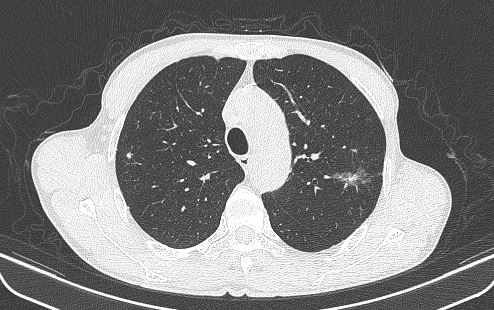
Thoracic CT, axial image through the upper lungs, lung window.
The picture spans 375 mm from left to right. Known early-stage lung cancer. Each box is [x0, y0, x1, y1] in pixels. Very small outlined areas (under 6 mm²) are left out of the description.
FINDINGS: This slice shows a mass within the upper left lung, with aerated lung around it, about 3.0 x 1.8 cm. Position: [332, 166, 371, 188].
IMPRESSION: This is the known early-stage lung cancer.